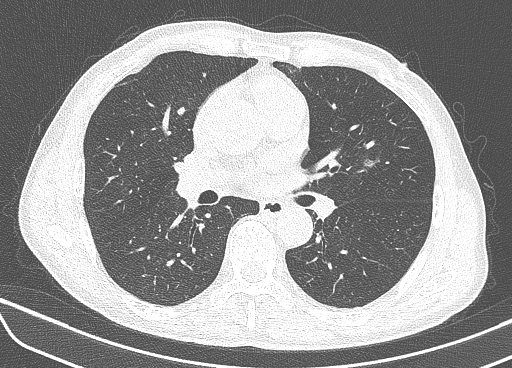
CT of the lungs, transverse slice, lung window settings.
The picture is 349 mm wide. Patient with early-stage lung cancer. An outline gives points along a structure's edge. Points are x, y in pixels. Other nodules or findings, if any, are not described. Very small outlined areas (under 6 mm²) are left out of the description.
FINDINGS: This slice shows a nodule in the mid left lung, surrounded by aerated lung, about 12 by 8 mm. Its outline runs through (368, 158) (379, 159) (379, 161) (375, 163) (376, 165) (374, 168) (365, 166) (364, 163).
IMPRESSION: In keeping with the known early-stage lung cancer.